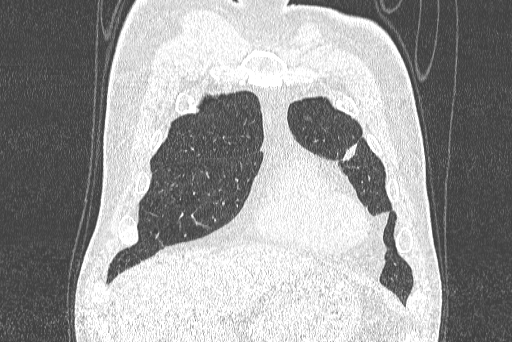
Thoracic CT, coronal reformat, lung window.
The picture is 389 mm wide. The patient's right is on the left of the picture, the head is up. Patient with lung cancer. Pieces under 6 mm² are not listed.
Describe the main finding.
There is a nodule in the mid left lung, surrounded by aerated lung, measuring about 18 x 8 mm on this plane. Only the margin of the tumor lies in this plane.